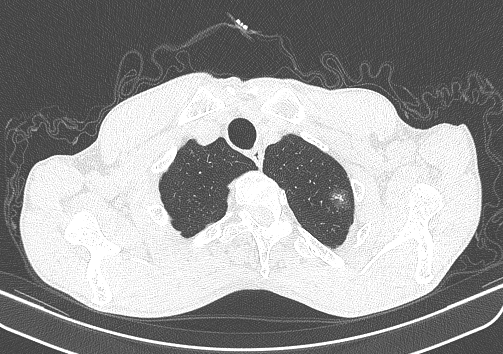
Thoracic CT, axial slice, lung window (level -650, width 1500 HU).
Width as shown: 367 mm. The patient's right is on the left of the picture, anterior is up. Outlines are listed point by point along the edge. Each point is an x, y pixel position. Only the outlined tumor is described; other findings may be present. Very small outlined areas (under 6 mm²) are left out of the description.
{"findings": "Nodule within the upper left lung, with aerated lung around it, about 18 x 14 mm in this plane.", "position": "Its outline runs through 335,189 339,190 341,189 349,193 345,197 347,201 346,203 348,205 347,209 338,208 332,201 331,194.", "impression": "Concerning for primary lung cancer."}